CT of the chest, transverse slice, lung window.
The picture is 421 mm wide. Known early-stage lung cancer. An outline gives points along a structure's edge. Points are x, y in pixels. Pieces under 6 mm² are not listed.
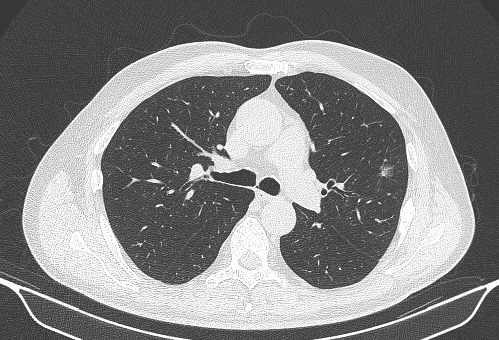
On this image: This slice shows a nodule in the left lung, surrounded by aerated lung, about 12 by 12 mm. Its outline runs through (383, 165) (391, 166) (392, 172) (390, 175) (388, 176) (381, 175) (380, 168).
Conclusion: In keeping with the known early-stage lung cancer.